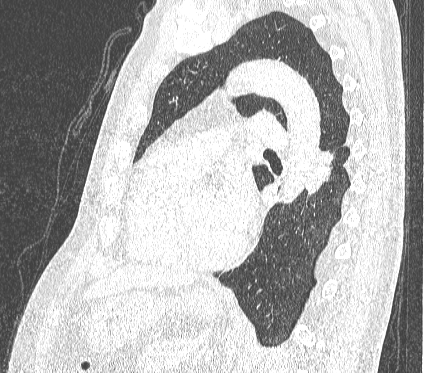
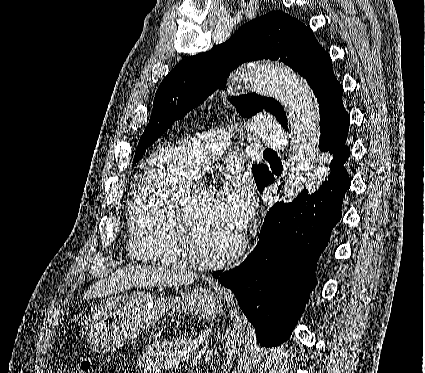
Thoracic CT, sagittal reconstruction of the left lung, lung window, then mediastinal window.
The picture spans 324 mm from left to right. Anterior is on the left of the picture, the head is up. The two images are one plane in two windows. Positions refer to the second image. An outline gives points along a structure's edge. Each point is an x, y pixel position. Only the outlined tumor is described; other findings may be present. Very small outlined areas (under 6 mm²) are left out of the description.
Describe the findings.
A solid mass is seen within the mid left lung, posteriorly; it measures about 39 by 20 mm here. Concerning for primary lung cancer.
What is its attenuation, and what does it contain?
It has a median density of about 85 HU.
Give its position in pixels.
Its edge follows 326,150 333,151 331,168 328,173 326,183 320,186 319,192 317,195 312,196 307,191 307,188 305,185 305,180 307,179 306,165 309,168 312,161 315,160 321,152.